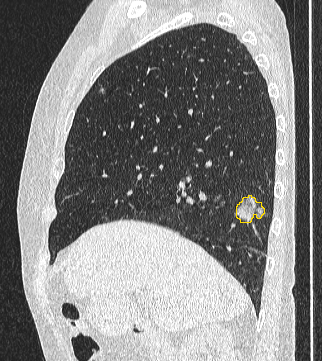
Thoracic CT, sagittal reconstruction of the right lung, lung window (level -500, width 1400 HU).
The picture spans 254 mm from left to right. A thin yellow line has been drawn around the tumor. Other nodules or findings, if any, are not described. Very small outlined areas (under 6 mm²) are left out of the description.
FINDINGS: There is a nodule in the lower right lung, surrounded by aerated lung, posteriorly, measuring about 22 x 20 mm on this plane.
Impression: Concerning for primary lung cancer.